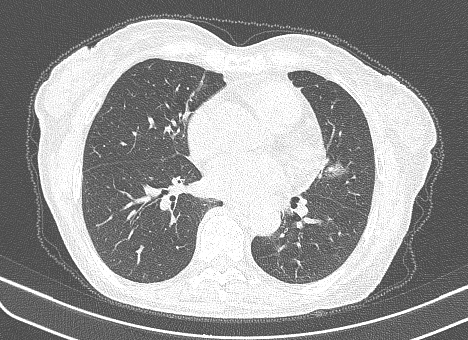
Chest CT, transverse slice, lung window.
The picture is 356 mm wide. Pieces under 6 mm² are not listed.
FINDINGS: A nodule is seen within the left lung, with aerated lung around it; it measures about 20 x 12 mm here.
IMPRESSION: Concerning for primary lung cancer.